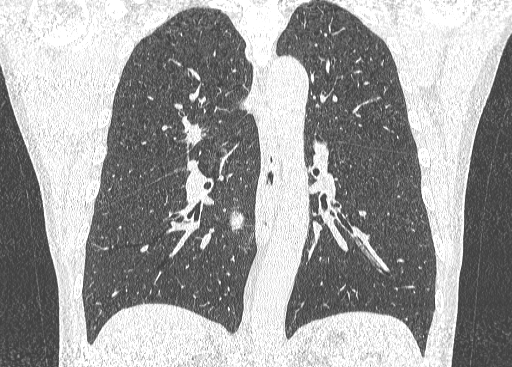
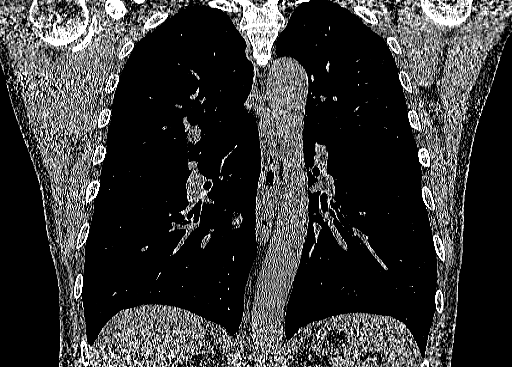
CT of the chest, coronal reconstruction, lung window, then mediastinal window.
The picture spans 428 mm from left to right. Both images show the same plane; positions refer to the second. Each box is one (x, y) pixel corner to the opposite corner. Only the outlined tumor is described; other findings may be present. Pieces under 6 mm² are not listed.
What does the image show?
Solid nodule in the mid right lung, surrounded by aerated lung, about 2.2 x 1.9 cm in this plane. Primary lung cancer should be considered.
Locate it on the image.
Position: (184, 122) to (204, 145).